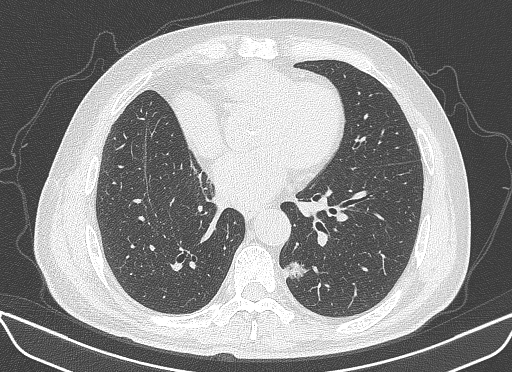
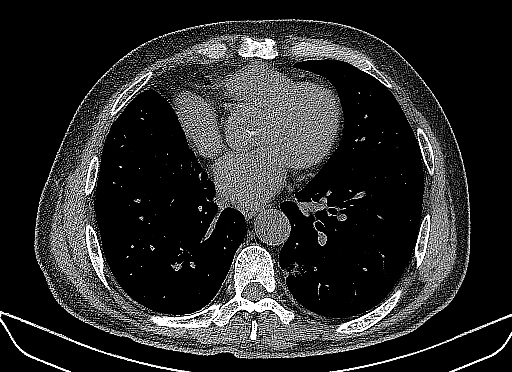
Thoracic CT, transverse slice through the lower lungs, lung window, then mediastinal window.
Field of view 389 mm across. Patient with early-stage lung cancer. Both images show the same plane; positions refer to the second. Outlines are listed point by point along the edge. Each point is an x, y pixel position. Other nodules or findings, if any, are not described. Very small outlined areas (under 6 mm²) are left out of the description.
On this image: A nodule is seen within the lower left lung, posteriorly; it measures about 17 by 14 mm here. Its edge follows 292,261 299,261 304,265 305,272 299,278 287,278 285,275 285,268.
Impression: In keeping with the known early-stage lung cancer.